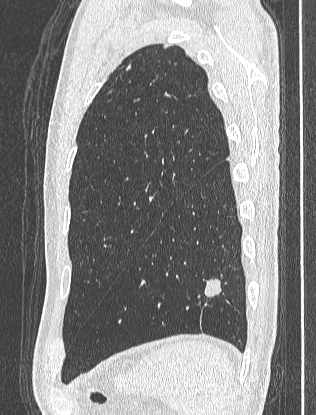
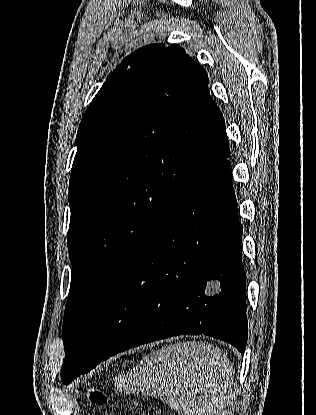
CT of the lungs, sagittal reformat through the left lung, lung window, then mediastinal window.
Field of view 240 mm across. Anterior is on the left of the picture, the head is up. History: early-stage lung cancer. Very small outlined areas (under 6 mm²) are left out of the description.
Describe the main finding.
This plane shows a nodule within the lower left lung, with aerated lung around it, toward the back, about 18 by 15 mm. This is the known early-stage lung cancer.